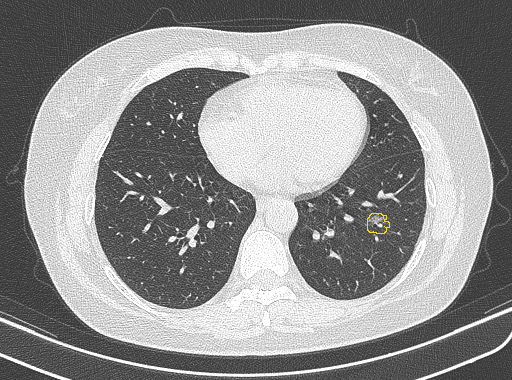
CT of the chest, axial image through the lower lungs, lung window settings.
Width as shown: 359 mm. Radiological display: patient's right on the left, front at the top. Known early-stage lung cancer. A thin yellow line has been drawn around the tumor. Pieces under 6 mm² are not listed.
Findings: There is a lesion in the lower left lung, surrounded by aerated lung, measuring about 16 x 15 mm on this slice.
Summary: In keeping with the known early-stage lung cancer.